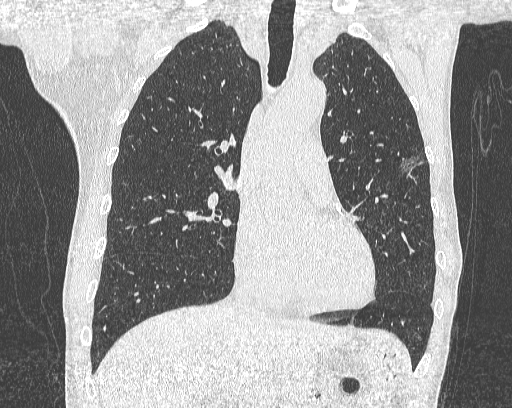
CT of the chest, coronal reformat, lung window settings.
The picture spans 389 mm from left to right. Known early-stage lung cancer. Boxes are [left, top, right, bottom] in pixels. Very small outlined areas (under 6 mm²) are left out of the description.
{"findings": "A nodule is seen in the mid left lung, surrounded by aerated lung; it measures about 20 by 13 mm here.", "position": "[400, 154, 423, 173].", "impression": "This is the known early-stage lung cancer."}